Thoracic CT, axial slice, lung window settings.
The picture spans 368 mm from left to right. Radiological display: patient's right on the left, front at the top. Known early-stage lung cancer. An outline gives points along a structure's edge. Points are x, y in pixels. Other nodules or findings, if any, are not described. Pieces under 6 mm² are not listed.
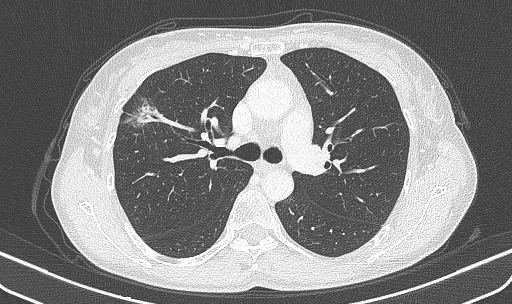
{"findings": "This slice shows a nodule in the right lung, surrounded by aerated lung, about 2.6 x 2.3 cm.", "position": "Its outline runs through (146, 98) (148, 103) (152, 103) (155, 106) (157, 112) (161, 112) (163, 114) (161, 122) (154, 122) (152, 120) (148, 123) (147, 127) (139, 127) (137, 129) (134, 129) (129, 121) (128, 113) (136, 109) (139, 106) (140, 101).", "impression": "This is the known early-stage lung cancer."}